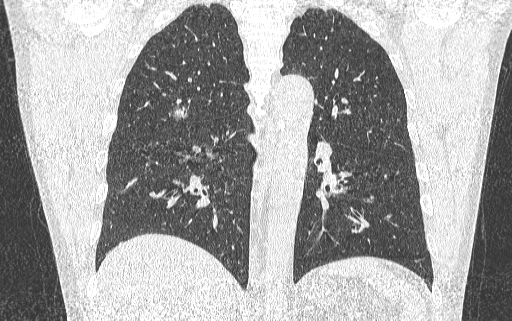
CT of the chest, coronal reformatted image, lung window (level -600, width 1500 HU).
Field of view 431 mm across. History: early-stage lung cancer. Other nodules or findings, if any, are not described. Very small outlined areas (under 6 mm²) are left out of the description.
There is a nodule within the mid right lung, with aerated lung around it, measuring about 20 x 16 mm on this plane. In keeping with the known early-stage lung cancer.